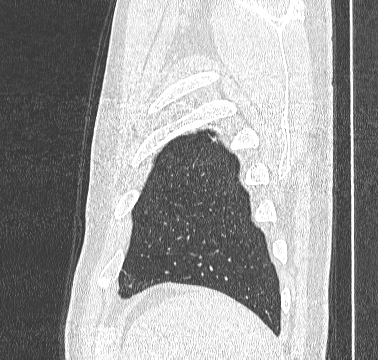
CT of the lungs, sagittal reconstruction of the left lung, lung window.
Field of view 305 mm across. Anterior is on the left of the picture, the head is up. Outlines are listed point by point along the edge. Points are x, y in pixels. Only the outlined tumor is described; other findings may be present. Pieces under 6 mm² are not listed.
A nodule is seen within the mid left lung, with aerated lung around it; it measures about 9 by 6 mm here. This plane passes near the tumor's edge. Its outline runs through (210, 136) (211, 136) (212, 141) (216, 141) (216, 144) (211, 144).